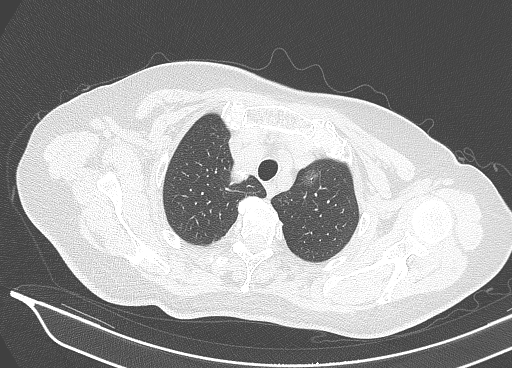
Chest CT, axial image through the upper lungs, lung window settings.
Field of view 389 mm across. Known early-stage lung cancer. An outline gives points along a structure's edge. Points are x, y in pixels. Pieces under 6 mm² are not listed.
Findings: A pure ground-glass nodule is seen in the upper left lung, surrounded by aerated lung; it measures about 16 by 14 mm here. Its outline runs through 312,168 316,170 316,172 319,175 319,179 314,184 307,187 300,179 303,173 309,171.
Conclusion: This is the known early-stage lung cancer.